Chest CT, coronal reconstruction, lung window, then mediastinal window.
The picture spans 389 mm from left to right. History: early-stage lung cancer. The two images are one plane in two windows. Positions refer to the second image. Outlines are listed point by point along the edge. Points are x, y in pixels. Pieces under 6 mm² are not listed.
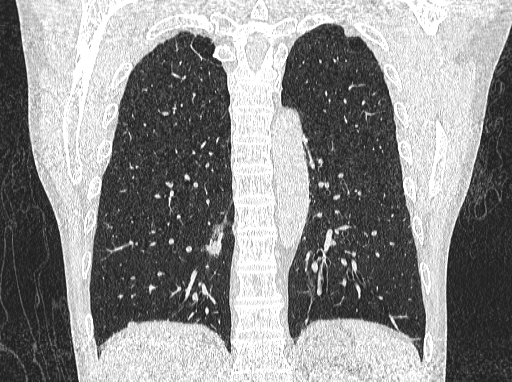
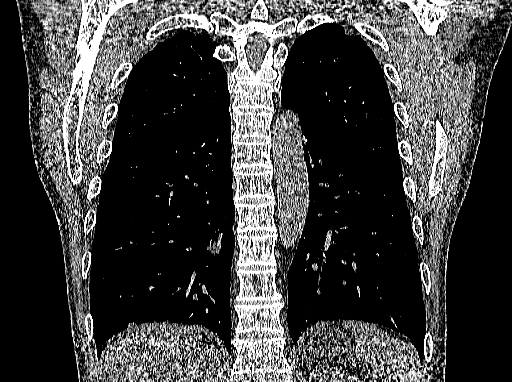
FINDINGS: There is a solid nodule within the lower right lung, measuring about 1.4 x 1.3 cm on this plane. Outline: 209,242 220,242 220,249 218,256 210,256 208,252 205,252 205,246.
Impression: This is the known early-stage lung cancer.